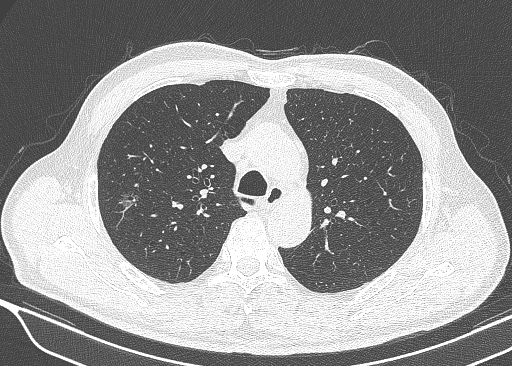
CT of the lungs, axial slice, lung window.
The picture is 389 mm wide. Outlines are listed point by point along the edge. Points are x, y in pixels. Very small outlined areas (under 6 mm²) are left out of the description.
Description: Nodule in the upper right lung, surrounded by aerated lung, about 15 x 14 mm in this plane. Its outline runs through 132,189 139,195 139,198 138,201 133,206 127,207 122,202 121,198 126,192 128,193.
IMPRESSION: Concerning for primary lung cancer.